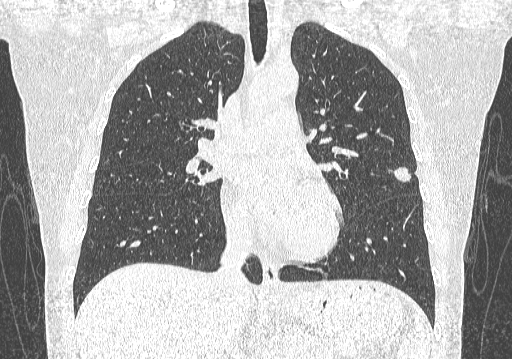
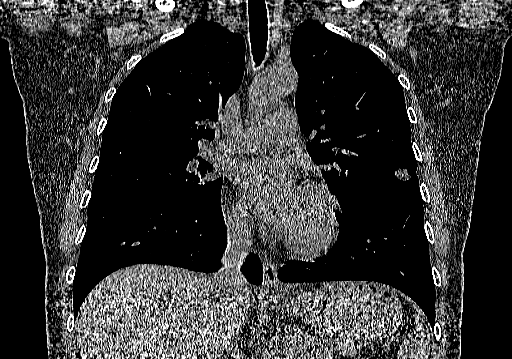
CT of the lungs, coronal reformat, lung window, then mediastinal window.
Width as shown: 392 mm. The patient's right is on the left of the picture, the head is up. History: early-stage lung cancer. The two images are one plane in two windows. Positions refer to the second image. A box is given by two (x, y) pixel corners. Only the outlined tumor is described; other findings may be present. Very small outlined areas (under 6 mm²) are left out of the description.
This plane shows a solid nodule within the mid left lung, with aerated lung around it, about 16 x 13 mm. Its bounding box is (395, 165)-(410, 182). In keeping with the known early-stage lung cancer.